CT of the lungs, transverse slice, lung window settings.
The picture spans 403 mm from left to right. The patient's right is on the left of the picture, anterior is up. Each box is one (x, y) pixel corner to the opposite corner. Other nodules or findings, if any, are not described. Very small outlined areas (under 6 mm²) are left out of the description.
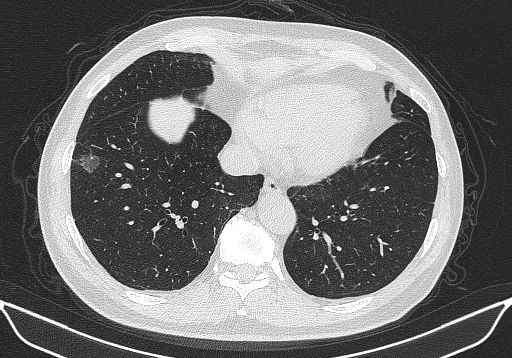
Nodule in the lower right lung, surrounded by aerated lung, about 1.8 x 1.4 cm in this plane. Position: (81, 150) to (98, 171). Concerning for primary lung cancer.